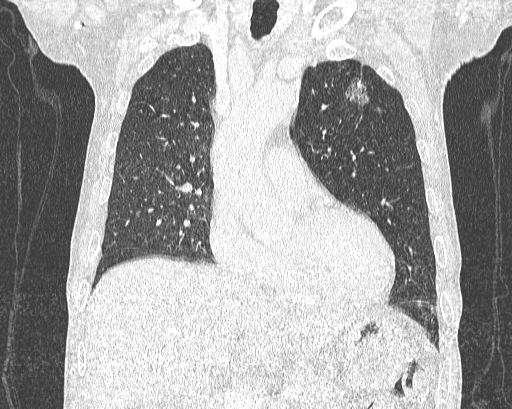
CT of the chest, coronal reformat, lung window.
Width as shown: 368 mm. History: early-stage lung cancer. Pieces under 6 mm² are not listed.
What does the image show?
Nodule in the left lung, surrounded by aerated lung, about 2.4 x 1.7 cm in this plane. In keeping with the known early-stage lung cancer.